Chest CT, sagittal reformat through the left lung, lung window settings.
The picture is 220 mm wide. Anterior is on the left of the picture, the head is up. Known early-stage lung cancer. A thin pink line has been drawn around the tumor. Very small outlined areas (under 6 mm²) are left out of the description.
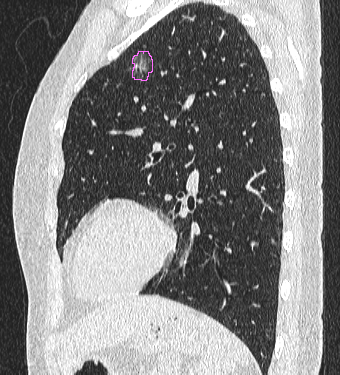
- Findings: A nodule is seen in the upper left lung, surrounded by aerated lung, anteriorly; it measures about 1.9 x 1.4 cm here.
- Impression: This is the known early-stage lung cancer.